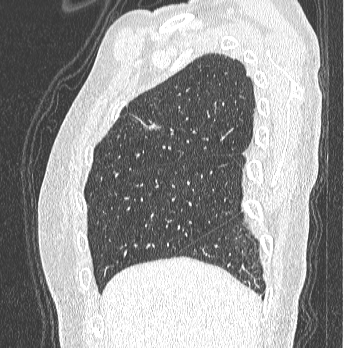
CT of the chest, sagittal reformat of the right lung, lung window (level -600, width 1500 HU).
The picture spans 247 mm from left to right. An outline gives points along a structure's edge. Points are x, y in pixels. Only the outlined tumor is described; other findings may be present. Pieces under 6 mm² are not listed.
FINDINGS: A lesion is seen within the mid right lung, with aerated lung around it; it measures about 20 by 12 mm here. Only the margin of the tumor lies in this plane. Its outline runs through 137,115 140,115 141,117 140,121 141,124 144,121 147,121 149,124 151,124 153,121 159,122 161,125 160,130 152,131 140,128 140,124 136,120.